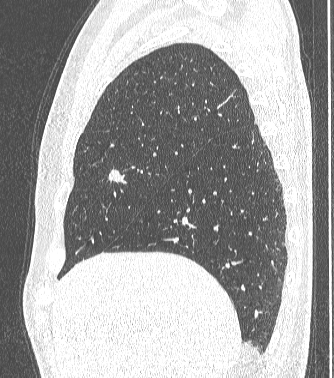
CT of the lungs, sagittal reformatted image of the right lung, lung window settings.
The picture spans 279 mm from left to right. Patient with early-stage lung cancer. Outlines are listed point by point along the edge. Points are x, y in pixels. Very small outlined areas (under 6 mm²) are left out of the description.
{"findings": "Solid nodule within the mid right lung, with aerated lung around it, toward the front, about 1.7 x 1.3 cm in this plane.", "position": "Its outline runs through (111, 169) (118, 170) (119, 175) (124, 175) (124, 181) (121, 184) (119, 182) (118, 184) (116, 182) (115, 184) (113, 184) (108, 179) (108, 171).", "impression": "In keeping with the known early-stage lung cancer."}